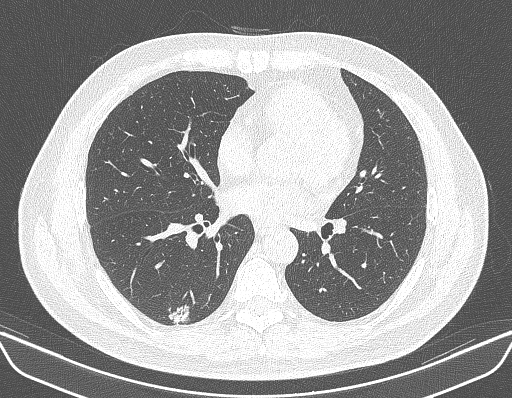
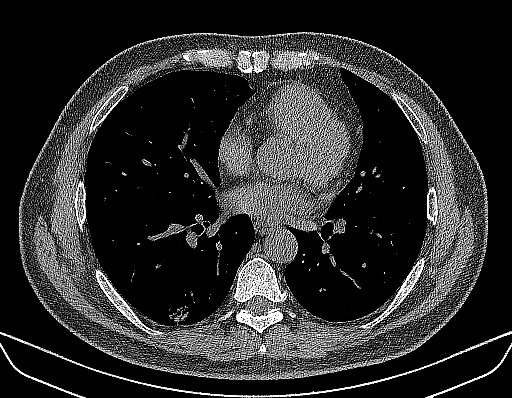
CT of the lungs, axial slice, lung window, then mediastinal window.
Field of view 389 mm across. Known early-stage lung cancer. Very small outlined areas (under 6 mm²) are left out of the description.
On this image: Nodule within the right lung, toward the back, about 19 by 14 mm in this plane.
Impression: In keeping with the known early-stage lung cancer.